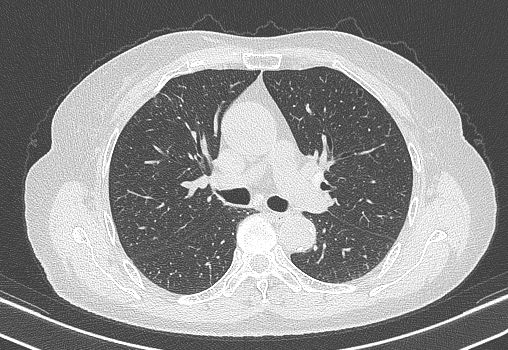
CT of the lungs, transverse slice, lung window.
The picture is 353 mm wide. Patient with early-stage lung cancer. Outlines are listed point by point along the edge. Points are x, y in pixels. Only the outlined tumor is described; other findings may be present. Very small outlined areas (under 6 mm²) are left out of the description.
Findings: Two separate areas of tumor are outlined on this slice. The tumor lies in the mid right lung, surrounded by aerated lung, anteriorly. Part 1 measures about 5 x 4 mm. Part 2 measures about 4 by 4 mm. The tumor is larger on the slices below. Part 1. Its edge follows (179, 101) (182, 101) (182, 106) (179, 106). Part 2. Its edge follows (173, 102) (176, 102) (176, 105) (173, 105).